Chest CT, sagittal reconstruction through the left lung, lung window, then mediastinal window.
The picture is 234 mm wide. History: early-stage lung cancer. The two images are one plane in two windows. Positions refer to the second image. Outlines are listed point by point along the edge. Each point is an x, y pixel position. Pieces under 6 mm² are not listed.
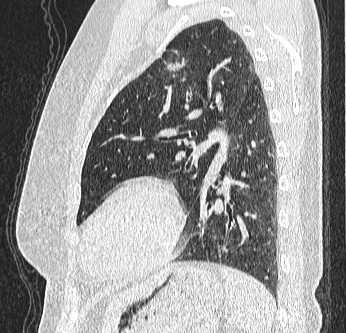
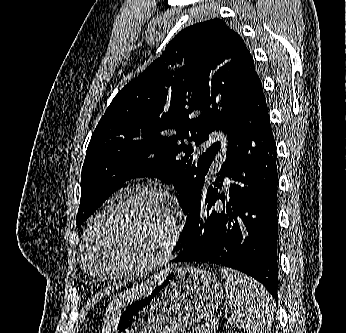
There is a nodule within the upper left lung, with aerated lung around it, measuring about 1.5 x 1.2 cm on this plane. Its outline runs through (172, 58) (175, 58) (177, 61) (178, 59) (184, 59) (185, 67) (182, 72) (179, 73) (178, 70) (176, 73) (171, 72) (165, 67) (165, 64) (167, 62) (170, 62) (171, 64) (172, 63). In keeping with the known early-stage lung cancer.